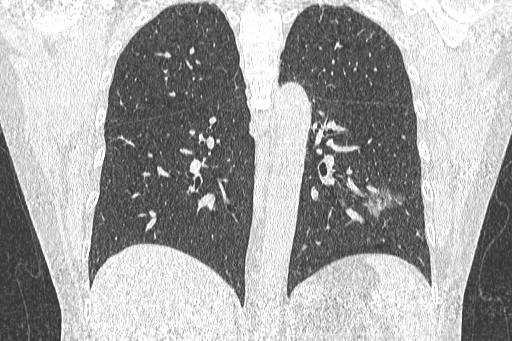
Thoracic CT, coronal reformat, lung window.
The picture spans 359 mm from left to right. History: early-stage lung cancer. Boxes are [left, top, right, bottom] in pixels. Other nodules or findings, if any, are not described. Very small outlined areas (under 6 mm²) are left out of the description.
Description: A lesion is seen in the lower left lung, surrounded by aerated lung; it measures about 30 by 20 mm here. Its bounding box is [368, 187, 404, 219].
IMPRESSION: In keeping with the known early-stage lung cancer.